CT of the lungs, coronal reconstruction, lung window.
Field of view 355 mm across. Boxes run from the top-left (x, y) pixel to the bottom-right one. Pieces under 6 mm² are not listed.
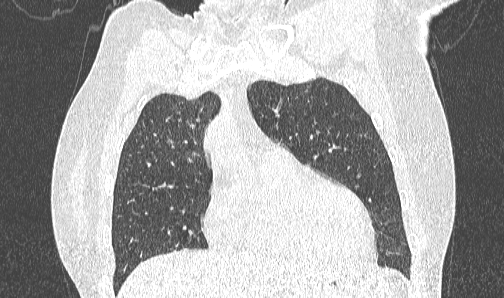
{"findings": "This plane shows a nodule in the mid right lung, surrounded by aerated lung, about 6 x 5 mm. Only the margin of the tumor lies in this plane.", "position": "Its bounding box is (166, 139) to (172, 144)."}